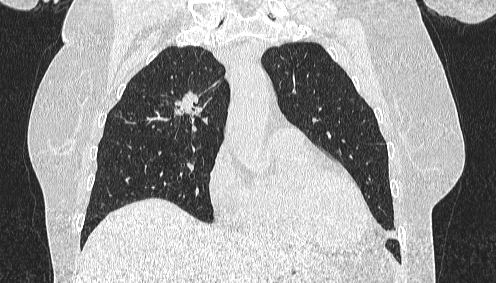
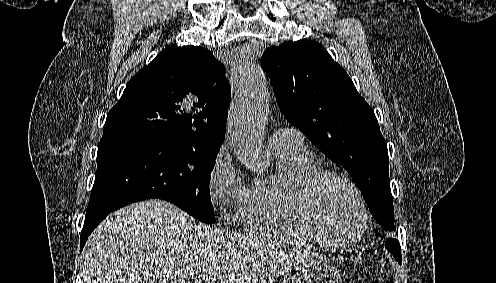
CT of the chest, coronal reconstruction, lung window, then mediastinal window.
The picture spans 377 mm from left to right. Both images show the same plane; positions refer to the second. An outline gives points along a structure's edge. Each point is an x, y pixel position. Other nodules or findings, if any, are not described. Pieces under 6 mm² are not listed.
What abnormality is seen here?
Solid nodule in the mid right lung, about 2.7 x 2.4 cm in this plane. Primary lung cancer should be considered.
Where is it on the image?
Its edge follows 187,91 198,92 197,99 198,103 201,104 201,111 199,119 191,119 190,117 182,116 175,117 174,103 176,99 178,99 180,96 185,95.